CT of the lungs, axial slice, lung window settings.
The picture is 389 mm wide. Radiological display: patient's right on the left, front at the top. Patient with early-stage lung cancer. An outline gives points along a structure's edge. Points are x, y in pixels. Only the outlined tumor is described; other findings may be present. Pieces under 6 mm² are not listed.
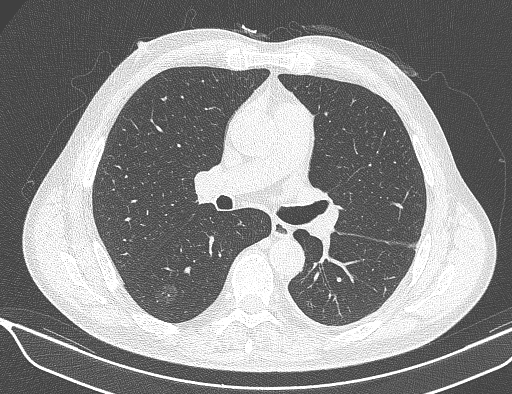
Ground-glass nodule in the mid right lung, surrounded by aerated lung, toward the back, about 1.7 x 1.5 cm in this plane. Its outline runs through 169,285 175,287 177,295 172,301 162,303 160,302 157,293 160,287. This is the known early-stage lung cancer.